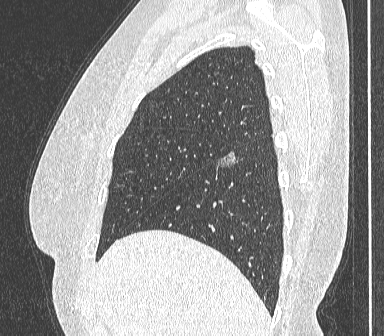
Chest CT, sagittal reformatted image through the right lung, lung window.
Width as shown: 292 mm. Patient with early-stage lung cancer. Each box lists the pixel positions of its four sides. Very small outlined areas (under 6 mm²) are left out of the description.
- Findings: A nodule is seen within the mid right lung, with aerated lung around it; it measures about 1.5 x 1.1 cm here.
- Position: It lies within left=218, top=153, right=234, bottom=166.
- Impression: In keeping with the known early-stage lung cancer.